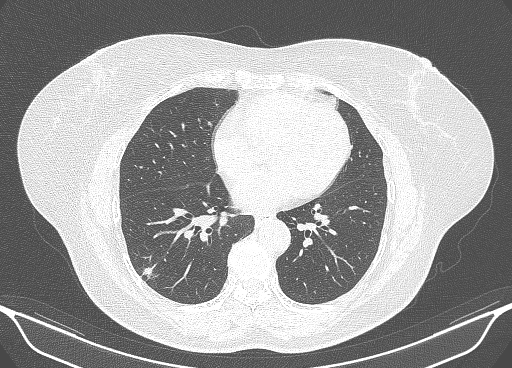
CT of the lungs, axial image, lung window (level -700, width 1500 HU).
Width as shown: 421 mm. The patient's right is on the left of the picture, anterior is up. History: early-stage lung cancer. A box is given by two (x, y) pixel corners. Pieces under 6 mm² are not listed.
A nodule is seen in the right lung, surrounded by aerated lung, posteriorly; it measures about 12 by 9 mm here. It lies within (143, 267)-(155, 279). In keeping with the known early-stage lung cancer.